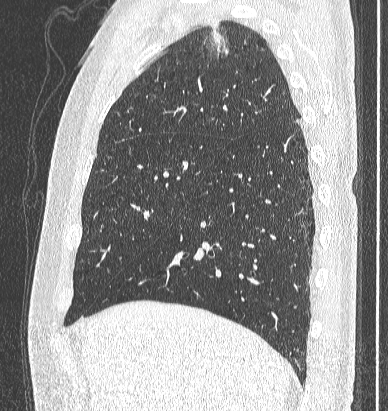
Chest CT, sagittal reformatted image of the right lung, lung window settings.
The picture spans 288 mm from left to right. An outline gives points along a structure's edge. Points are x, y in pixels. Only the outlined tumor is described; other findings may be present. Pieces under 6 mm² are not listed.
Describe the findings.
A lesion is seen in the upper right lung, surrounded by aerated lung; it measures about 25 x 23 mm here. Primary lung cancer should be considered.
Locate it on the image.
Its outline runs through 212,27 217,27 223,32 225,31 226,32 226,37 228,40 228,56 227,53 225,54 203,53 204,47 202,43 202,38 203,36 211,33.